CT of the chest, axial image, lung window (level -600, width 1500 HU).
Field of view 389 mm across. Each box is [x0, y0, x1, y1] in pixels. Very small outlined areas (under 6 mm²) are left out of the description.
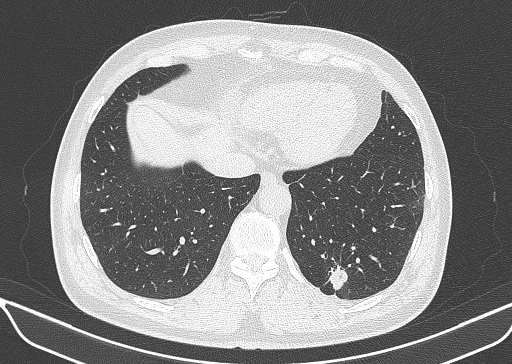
A nodule is seen in the lower left lung, surrounded by aerated lung, posteriorly; it measures about 1.8 x 1.5 cm here. Its bounding box is [328, 265, 346, 288]. Suspicious for primary lung cancer.